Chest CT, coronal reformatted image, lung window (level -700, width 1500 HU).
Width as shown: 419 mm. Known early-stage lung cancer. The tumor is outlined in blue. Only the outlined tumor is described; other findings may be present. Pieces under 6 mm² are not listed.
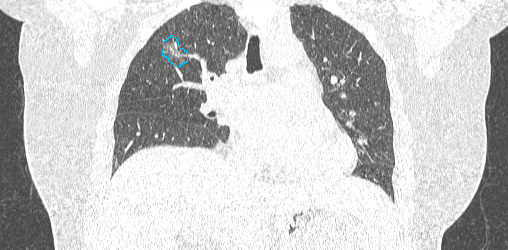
Findings: There is a nodule in the upper right lung, surrounded by aerated lung, measuring about 26 by 19 mm on this plane.
Summary: This is the known early-stage lung cancer.